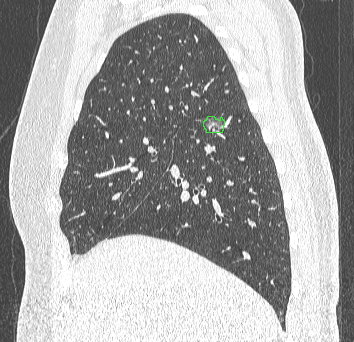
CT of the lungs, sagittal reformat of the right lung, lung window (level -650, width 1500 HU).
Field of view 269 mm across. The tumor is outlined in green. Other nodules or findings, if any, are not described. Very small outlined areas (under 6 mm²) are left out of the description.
Findings: Nodule within the mid right lung, with aerated lung around it, posteriorly, about 16 x 13 mm in this plane.
IMPRESSION: Primary lung cancer should be considered.